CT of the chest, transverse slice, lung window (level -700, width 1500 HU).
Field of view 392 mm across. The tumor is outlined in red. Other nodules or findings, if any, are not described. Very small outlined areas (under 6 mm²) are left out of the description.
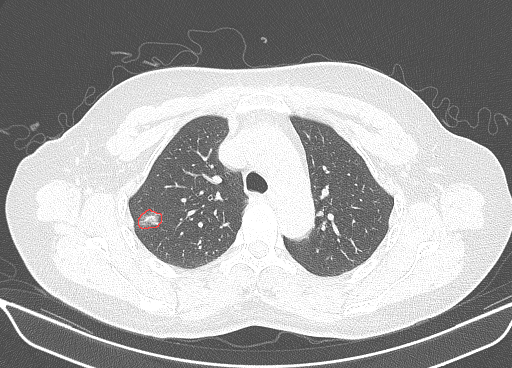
A nodule is seen in the upper right lung, surrounded by aerated lung; it measures about 1.8 x 1.4 cm here. Concerning for primary lung cancer.